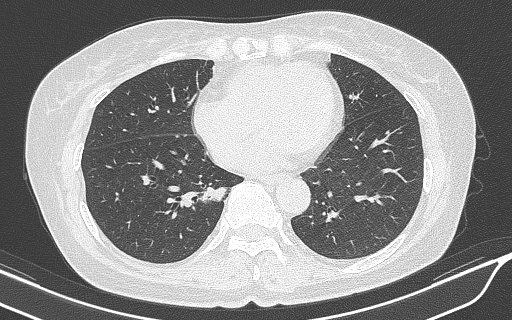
Thoracic CT, series of 5 axial images, cranial to caudal, lung window.
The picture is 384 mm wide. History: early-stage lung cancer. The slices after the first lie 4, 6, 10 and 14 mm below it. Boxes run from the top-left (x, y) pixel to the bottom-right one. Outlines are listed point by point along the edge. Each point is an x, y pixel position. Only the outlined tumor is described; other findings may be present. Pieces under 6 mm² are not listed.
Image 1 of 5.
There is a solid nodule in the lower right lung, measuring about 2.5 x 1.2 cm on this slice. Position: (199, 187) to (230, 203).
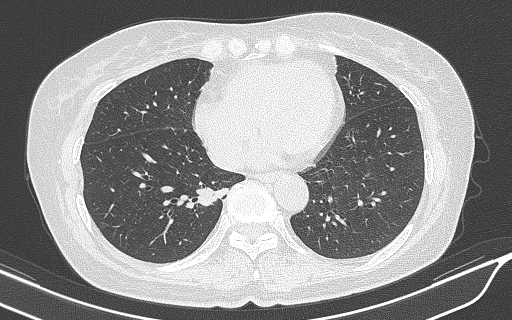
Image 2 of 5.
At this level it is about 25 x 16 mm. It lies within (196, 187) to (227, 206).
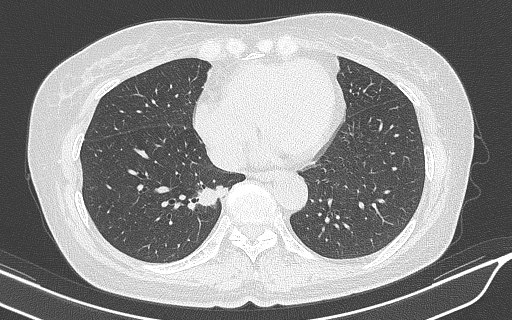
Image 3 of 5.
It measures about 2.5 x 1.6 cm on this slice. Position: (197, 185) to (227, 207).
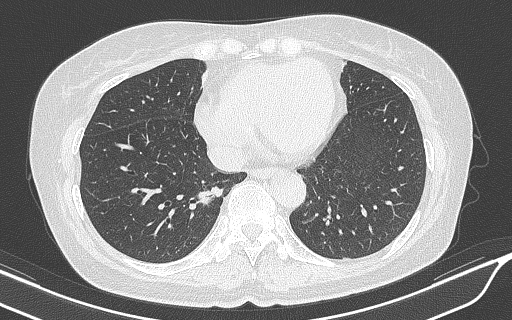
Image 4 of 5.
At this level it is about 24 by 14 mm. Position: (196, 185) to (223, 204).
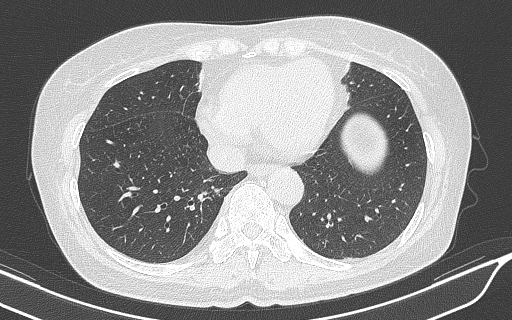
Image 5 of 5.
A nodule is seen in the lower right lung; it measures about 20 x 9 mm here. Its outline runs through 213,187 221,188 222,192 221,193 213,192 212,194 214,196 212,199 209,198 206,201 204,199 201,202 199,199 199,195 205,190 208,191.
Conclusion: The solid nodule measures 25 by 16 mm at its widest and spans 17 mm craniocaudally. This is the known early-stage lung cancer.